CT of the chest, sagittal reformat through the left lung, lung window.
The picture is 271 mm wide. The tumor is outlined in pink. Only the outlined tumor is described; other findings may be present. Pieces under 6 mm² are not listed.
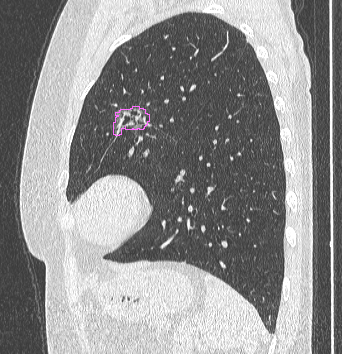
A mass is seen within the mid left lung, with aerated lung around it; it measures about 31 x 21 mm here. Concerning for primary lung cancer.